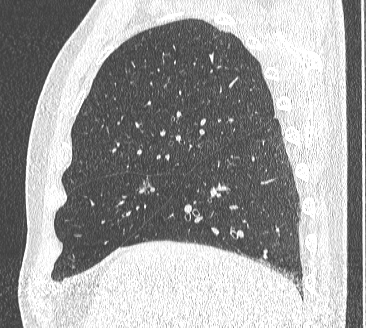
CT of the lungs, sagittal reformatted image through the right lung, lung window (level -650, width 1500 HU).
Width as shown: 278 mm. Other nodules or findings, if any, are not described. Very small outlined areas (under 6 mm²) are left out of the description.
{"findings": "There is a nodule in the right lung, surrounded by aerated lung, measuring about 17 by 13 mm on this plane.", "impression": "Concerning for primary lung cancer."}